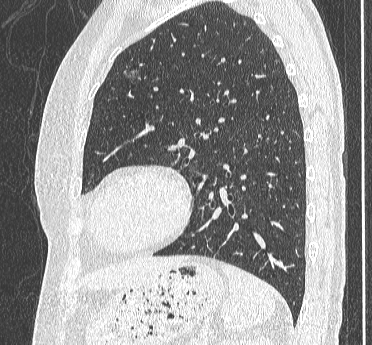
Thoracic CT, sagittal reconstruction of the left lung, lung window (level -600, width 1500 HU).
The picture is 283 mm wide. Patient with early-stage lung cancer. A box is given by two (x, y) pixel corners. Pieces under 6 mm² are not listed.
Nodule in the upper left lung, surrounded by aerated lung, anteriorly, about 13 by 11 mm in this plane. It lies within (125, 66)-(139, 79). In keeping with the known early-stage lung cancer.